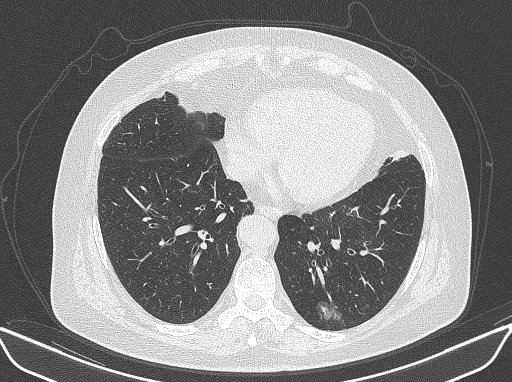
CT of the chest, axial image, lung window (level -600, width 1500 HU).
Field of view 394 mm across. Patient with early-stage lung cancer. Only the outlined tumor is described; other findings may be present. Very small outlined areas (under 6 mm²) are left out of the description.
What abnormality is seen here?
This slice shows a nodule within the lower left lung, with aerated lung around it, posteriorly, about 2.3 x 1.6 cm. In keeping with the known early-stage lung cancer.